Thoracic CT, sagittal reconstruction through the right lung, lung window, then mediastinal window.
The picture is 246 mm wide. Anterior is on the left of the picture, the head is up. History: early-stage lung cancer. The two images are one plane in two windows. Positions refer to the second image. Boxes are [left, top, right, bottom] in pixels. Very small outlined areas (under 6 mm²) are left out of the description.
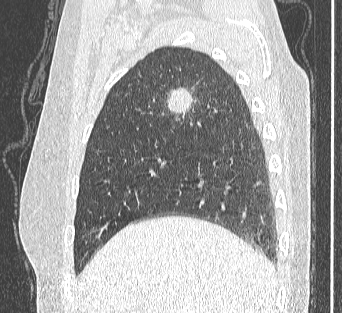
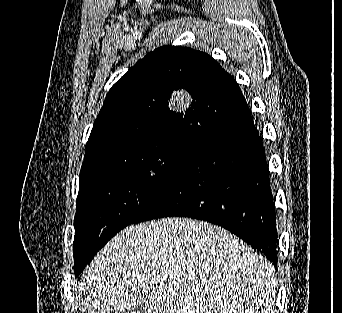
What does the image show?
This plane shows a solid nodule within the right lung, with aerated lung around it, about 22 by 20 mm. This is the known early-stage lung cancer.
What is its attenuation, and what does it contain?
It has a median density of about 40 HU.
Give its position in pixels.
Location on the image: [168, 88, 192, 113].